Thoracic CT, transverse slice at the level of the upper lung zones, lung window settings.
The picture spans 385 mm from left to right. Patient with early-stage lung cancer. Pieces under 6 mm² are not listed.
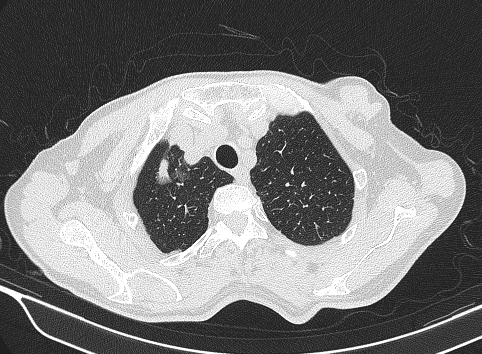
Description: Nodule in the upper right lung, surrounded by aerated lung, about 2.7 x 2.3 cm in this plane.
Conclusion: This is the known early-stage lung cancer.